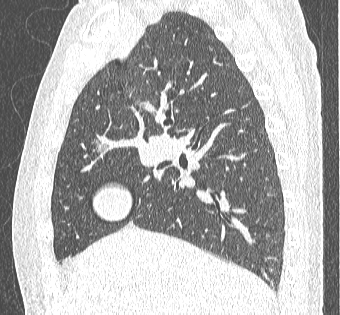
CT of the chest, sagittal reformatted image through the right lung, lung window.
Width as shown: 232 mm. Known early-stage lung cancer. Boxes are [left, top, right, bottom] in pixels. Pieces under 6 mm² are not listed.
A nodule is seen within the mid right lung, anteriorly; it measures about 13 x 9 mm here. Its bounding box is [96, 138, 107, 153]. This is the known early-stage lung cancer.